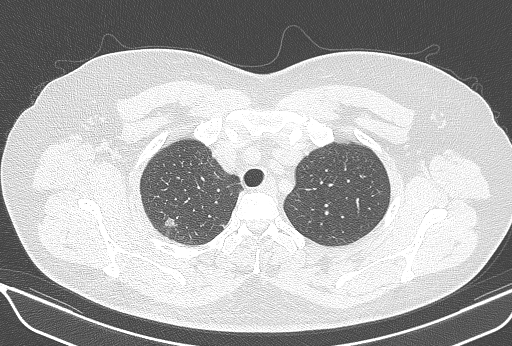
CT of the chest, axial slice at the level of the upper lung zones, lung window (level -650, width 1500 HU).
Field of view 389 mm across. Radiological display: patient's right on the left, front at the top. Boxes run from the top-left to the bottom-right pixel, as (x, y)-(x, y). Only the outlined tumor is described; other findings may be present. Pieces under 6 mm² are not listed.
Description: This slice shows a nodule within the upper right lung, with aerated lung around it, posteriorly, about 10 by 9 mm. It lies within (164, 217)-(176, 228).
IMPRESSION: Concerning for primary lung cancer.